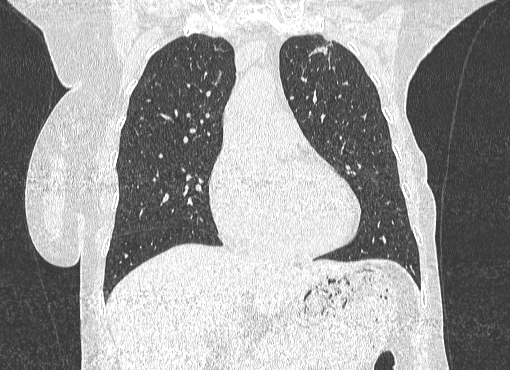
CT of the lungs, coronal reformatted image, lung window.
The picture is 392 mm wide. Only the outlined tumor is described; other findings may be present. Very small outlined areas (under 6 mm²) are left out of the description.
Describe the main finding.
This plane shows a nodule in the upper left lung, surrounded by aerated lung, about 1.8 x 1.1 cm. Concerning for primary lung cancer.